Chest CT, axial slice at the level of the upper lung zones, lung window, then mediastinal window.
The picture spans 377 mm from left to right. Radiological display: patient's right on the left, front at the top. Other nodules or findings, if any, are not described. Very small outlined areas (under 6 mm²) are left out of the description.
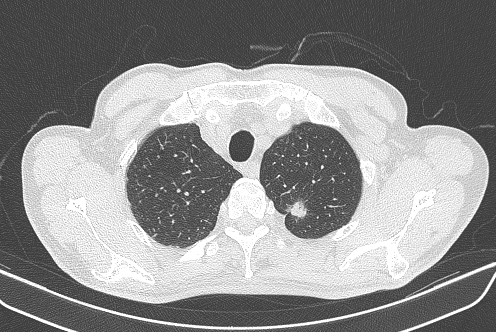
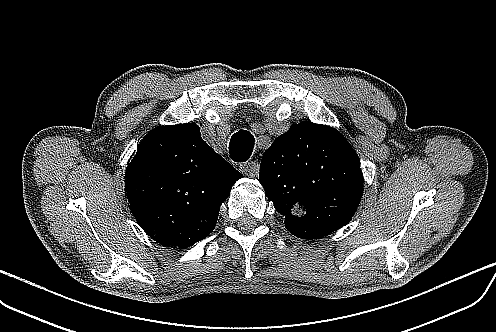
On this image: This slice shows a solid nodule within the upper left lung, about 19 by 15 mm.
Impression: Suspicious for primary lung cancer.